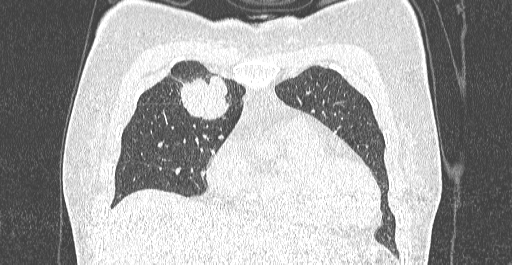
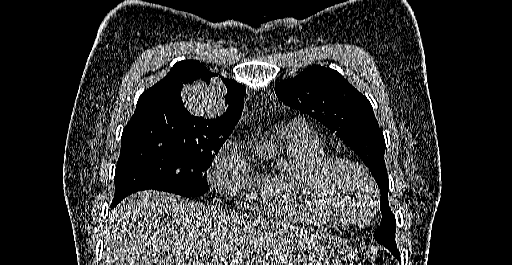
Chest CT, coronal reconstruction, shown in a lung window and a soft-tissue window.
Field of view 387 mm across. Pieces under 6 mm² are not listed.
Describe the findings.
There is a solid mass in the mid right lung, measuring about 3.9 x 3.6 cm on this plane. Primary lung cancer should be considered.
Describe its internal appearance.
It has a median density of about 30 HU.